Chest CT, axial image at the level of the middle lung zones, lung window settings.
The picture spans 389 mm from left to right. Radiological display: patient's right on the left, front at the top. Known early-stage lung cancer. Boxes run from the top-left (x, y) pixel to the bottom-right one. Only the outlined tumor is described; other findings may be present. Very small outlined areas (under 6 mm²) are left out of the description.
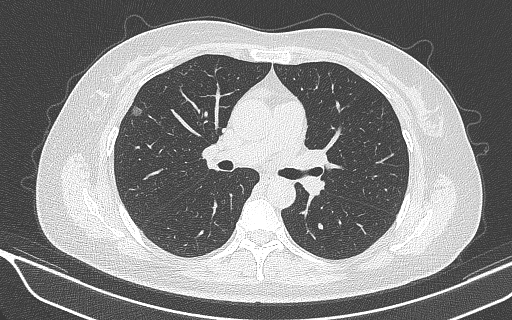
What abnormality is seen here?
This slice shows a nodule within the mid right lung, with aerated lung around it, toward the front, about 10 x 9 mm. This slice lies near the upper end of the tumor.
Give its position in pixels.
Its bounding box is (132, 105) to (143, 115).